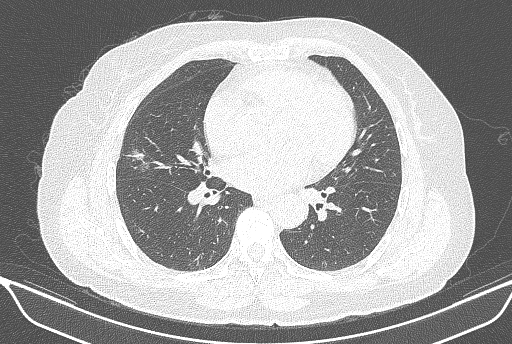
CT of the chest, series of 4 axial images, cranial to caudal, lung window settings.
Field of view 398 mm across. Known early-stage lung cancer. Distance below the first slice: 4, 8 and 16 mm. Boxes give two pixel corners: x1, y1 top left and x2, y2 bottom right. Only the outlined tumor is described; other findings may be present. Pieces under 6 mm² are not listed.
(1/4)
A nodule is seen in the mid right lung, surrounded by aerated lung; it measures about 23 by 14 mm here.
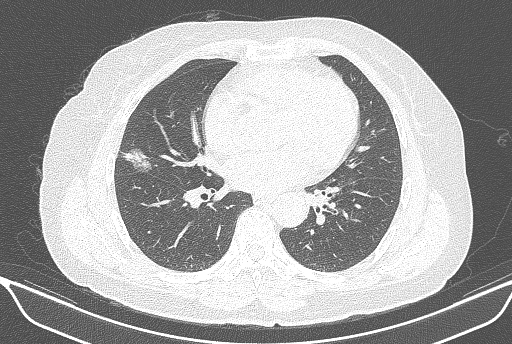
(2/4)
It measures about 24 by 15 mm on this slice.
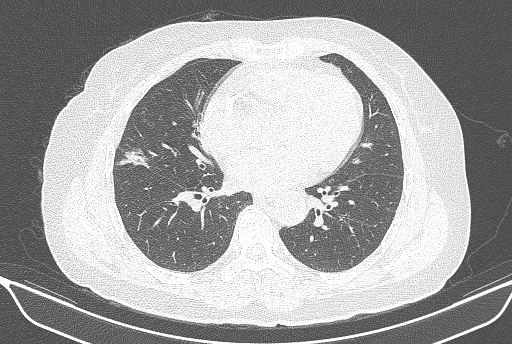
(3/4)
Nodule in the right lung, surrounded by aerated lung, about 24 x 16 mm in this plane.
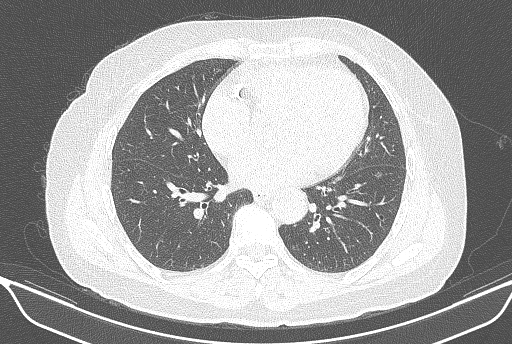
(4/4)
At this level it is about 9 x 6 mm. The tumor is larger on the slices above. Location on the image: x1=131 y1=153 x2=141 y2=159.
IMPRESSION: The nodule measures 24 by 15 mm at its widest and spans 23 mm craniocaudally. This is the known early-stage lung cancer.